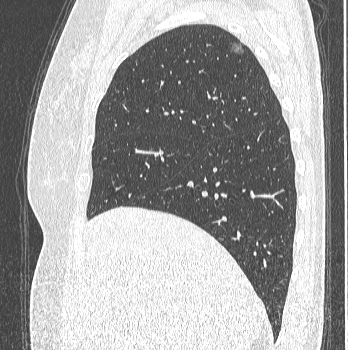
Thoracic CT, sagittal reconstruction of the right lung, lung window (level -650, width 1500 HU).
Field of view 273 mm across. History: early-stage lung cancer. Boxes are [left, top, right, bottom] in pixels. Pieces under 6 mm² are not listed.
FINDINGS: There is a nodule in the upper right lung, toward the back, measuring about 12 by 11 mm on this plane. Location on the image: [231, 43, 243, 55].
Impression: In keeping with the known early-stage lung cancer.